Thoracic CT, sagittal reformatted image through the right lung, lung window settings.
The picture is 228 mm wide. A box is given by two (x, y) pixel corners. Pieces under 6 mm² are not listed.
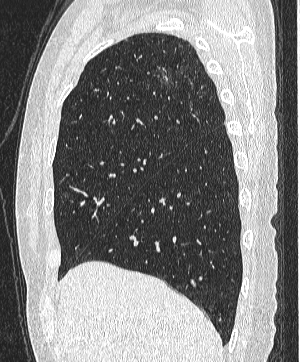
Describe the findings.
This plane shows a nodule in the upper right lung, surrounded by aerated lung, about 22 x 20 mm. Suspicious for primary lung cancer.
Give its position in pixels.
It lies within (157, 66)-(182, 89).